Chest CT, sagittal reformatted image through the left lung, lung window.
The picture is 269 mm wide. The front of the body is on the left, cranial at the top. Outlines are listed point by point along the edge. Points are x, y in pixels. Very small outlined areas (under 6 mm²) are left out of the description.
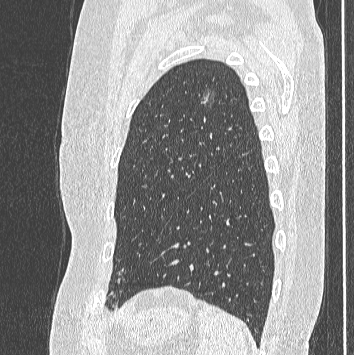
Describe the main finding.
There is a nodule in the left lung, surrounded by aerated lung, measuring about 15 by 13 mm on this plane. Suspicious for primary lung cancer.
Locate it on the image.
Outline: 204,90 213,91 213,102 211,106 209,107 202,106 199,100 199,95.